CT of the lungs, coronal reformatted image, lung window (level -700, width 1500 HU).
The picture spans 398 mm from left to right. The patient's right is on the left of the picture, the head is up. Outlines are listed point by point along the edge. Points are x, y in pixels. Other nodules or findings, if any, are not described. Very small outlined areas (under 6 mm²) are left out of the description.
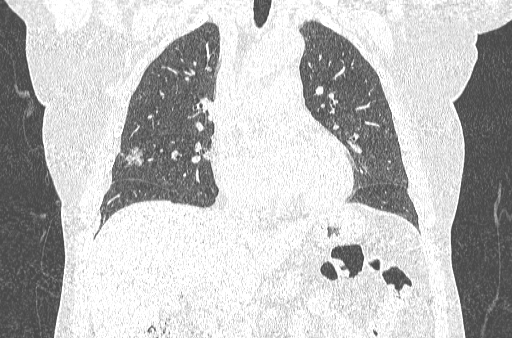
Findings: There is a nodule within the right lung, with aerated lung around it, measuring about 1.8 x 1.4 cm on this plane. Outline: 134,147 136,148 139,147 141,151 142,164 139,168 132,168 130,163 126,160 128,152 131,151.
Impression: Suspicious for primary lung cancer.